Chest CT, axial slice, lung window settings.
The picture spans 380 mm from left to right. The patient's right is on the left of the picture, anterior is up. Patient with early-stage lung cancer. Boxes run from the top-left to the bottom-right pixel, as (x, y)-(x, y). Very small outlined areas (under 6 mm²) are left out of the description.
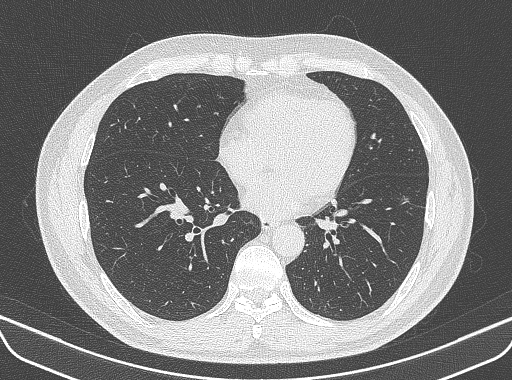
On this image: Nodule within the left lung, with aerated lung around it, about 7 x 5 mm in this plane. This slice lies near the lower end of the tumor. It lies within (402, 198)-(409, 205).